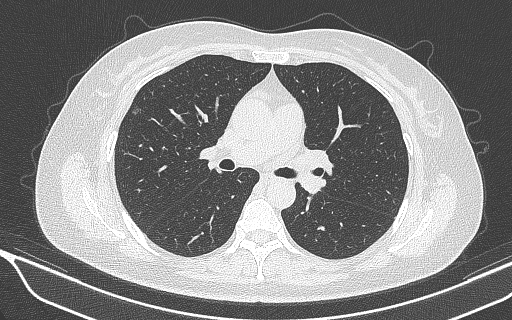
CT of the lungs, transverse slice through the mid lungs, lung window.
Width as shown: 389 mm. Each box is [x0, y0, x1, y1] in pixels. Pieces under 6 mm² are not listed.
- Findings: A nodule is seen within the mid right lung, with aerated lung around it, toward the front; it measures about 8 x 7 mm here. This slice lies near the upper end of the tumor.
- Position: Its bounding box is [132, 106, 140, 115].